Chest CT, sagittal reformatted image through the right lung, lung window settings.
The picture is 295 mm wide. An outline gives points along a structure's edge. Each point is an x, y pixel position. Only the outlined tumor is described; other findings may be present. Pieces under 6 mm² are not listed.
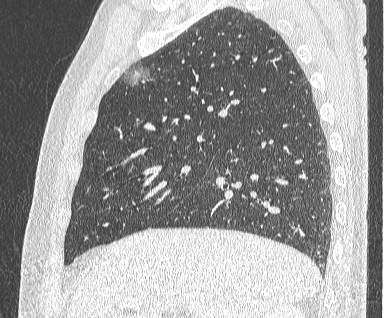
On this image: This plane shows a nodule in the upper right lung, toward the front, about 23 x 16 mm. Outline: 140,61 144,62 144,65 146,66 147,77 141,82 139,82 137,86 127,86 125,82 125,77 127,76 131,66 134,66.
Conclusion: Concerning for primary lung cancer.